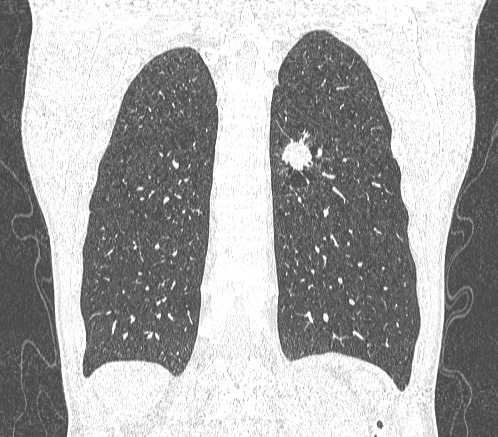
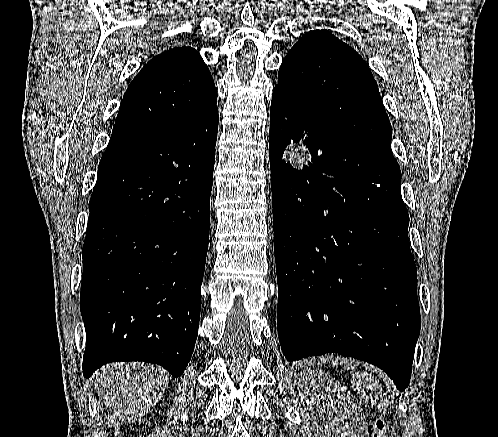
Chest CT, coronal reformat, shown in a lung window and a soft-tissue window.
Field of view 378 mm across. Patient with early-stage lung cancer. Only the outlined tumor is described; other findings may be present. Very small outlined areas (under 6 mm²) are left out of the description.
Description: A solid nodule is seen within the mid left lung; it measures about 26 by 24 mm here.
Summary: This is the known early-stage lung cancer.